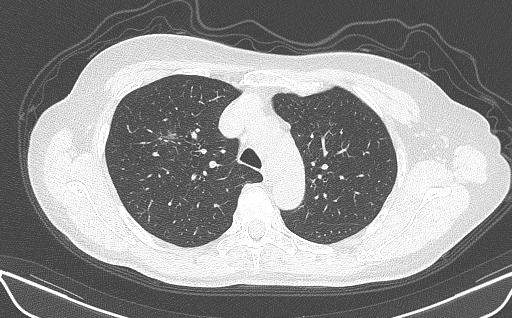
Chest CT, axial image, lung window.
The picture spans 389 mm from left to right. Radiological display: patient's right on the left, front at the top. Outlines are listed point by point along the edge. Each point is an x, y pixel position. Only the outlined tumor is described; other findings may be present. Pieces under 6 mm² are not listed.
{"findings": "Nodule within the right lung, with aerated lung around it, about 15 x 10 mm in this plane.", "position": "Its edge follows (168, 130) (169, 132) (171, 132) (172, 130) (172, 132) (176, 135) (177, 138) (176, 140) (173, 140) (172, 138) (171, 140) (168, 140) (167, 142) (162, 142) (161, 140) (159, 140) (158, 138) (159, 135) (161, 134) (168, 135) (170, 133) (168, 132).", "impression": "Primary lung cancer should be considered."}